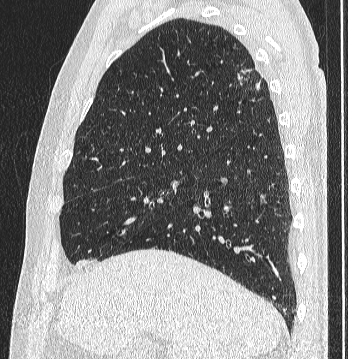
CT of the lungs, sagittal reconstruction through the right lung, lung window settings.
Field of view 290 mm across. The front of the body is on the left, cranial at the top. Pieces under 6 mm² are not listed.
On this image: A nodule is seen in the upper right lung, surrounded by aerated lung, toward the back; it measures about 15 x 10 mm here. Only the margin of the tumor lies in this plane.